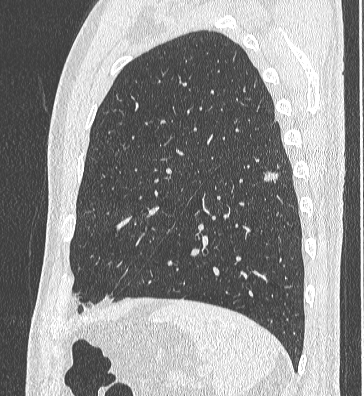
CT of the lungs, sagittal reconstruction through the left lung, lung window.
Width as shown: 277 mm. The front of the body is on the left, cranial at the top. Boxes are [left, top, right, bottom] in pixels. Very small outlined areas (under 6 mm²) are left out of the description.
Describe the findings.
Solid nodule within the mid left lung, with aerated lung around it, toward the back, about 15 by 13 mm in this plane. Primary lung cancer should be considered.
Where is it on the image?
Its bounding box is [264, 168, 278, 183].